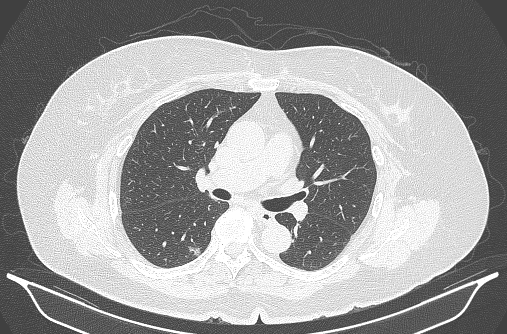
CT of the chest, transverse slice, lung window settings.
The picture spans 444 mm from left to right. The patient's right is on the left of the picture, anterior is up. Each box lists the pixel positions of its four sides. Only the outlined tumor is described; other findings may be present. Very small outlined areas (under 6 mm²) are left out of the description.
There is a nodule in the mid right lung, posteriorly, measuring about 1.3 x 1.1 cm on this slice. Position: left=188, top=245, right=201, bottom=257. Primary lung cancer should be considered.